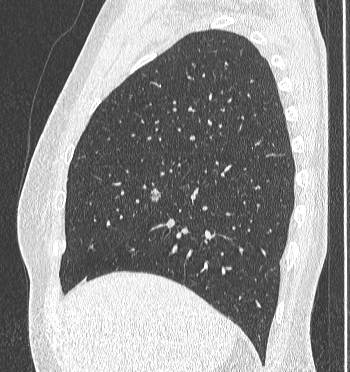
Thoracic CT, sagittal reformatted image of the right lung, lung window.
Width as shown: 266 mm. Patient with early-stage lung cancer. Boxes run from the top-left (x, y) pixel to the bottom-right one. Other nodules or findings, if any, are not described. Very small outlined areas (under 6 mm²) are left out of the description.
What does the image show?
A nodule is seen in the right lung, surrounded by aerated lung; it measures about 10 x 9 mm here. This is the known early-stage lung cancer.
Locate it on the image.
It lies within (150, 191) to (159, 202).